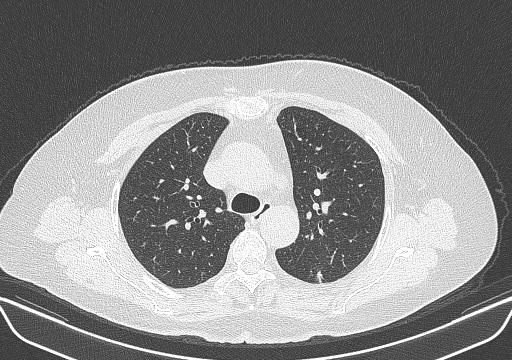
CT of the lungs, 6 axial slices from top to bottom, lung window.
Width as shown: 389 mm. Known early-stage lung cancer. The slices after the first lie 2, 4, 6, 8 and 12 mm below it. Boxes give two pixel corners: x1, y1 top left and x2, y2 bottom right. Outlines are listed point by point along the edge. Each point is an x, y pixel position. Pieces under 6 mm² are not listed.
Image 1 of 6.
A nodule is seen in the upper left lung, posteriorly; it measures about 13 x 10 mm here. Its edge follows 322,267 327,270 329,273 327,275 325,274 324,275 325,278 323,280 320,278 316,281 314,278.
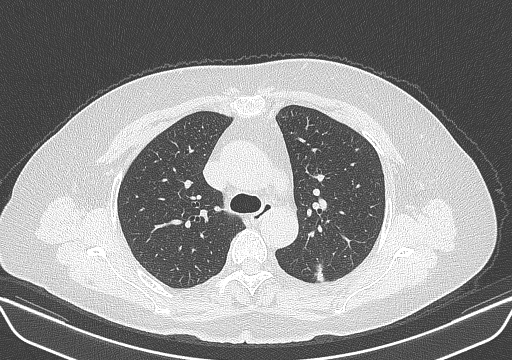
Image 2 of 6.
The nodule measures about 19 by 15 mm here.
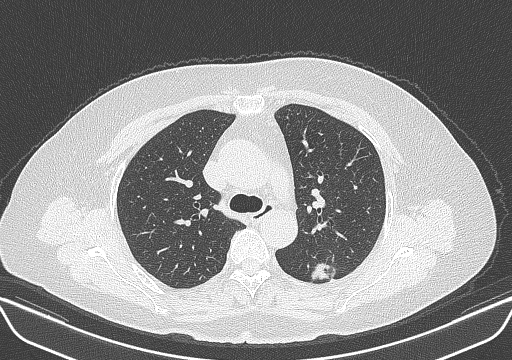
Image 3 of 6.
It measures about 20 by 15 mm on this slice.
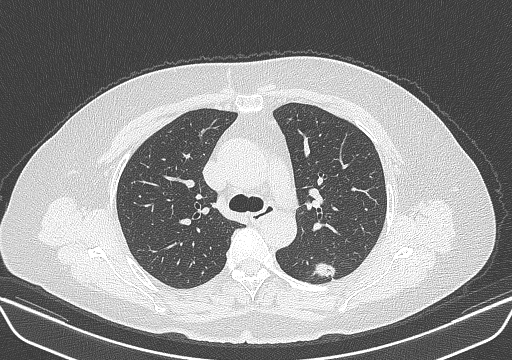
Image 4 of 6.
This slice shows a nodule within the upper left lung, with aerated lung around it, toward the back, about 2.0 x 1.5 cm.
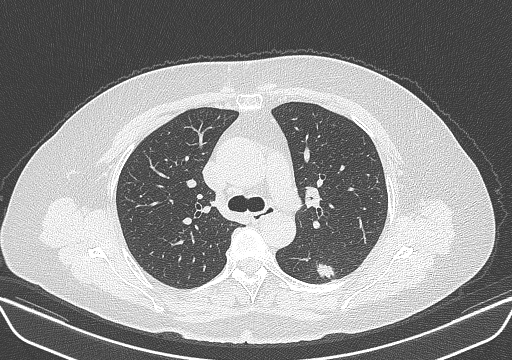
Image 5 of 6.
It measures about 16 x 14 mm on this slice.
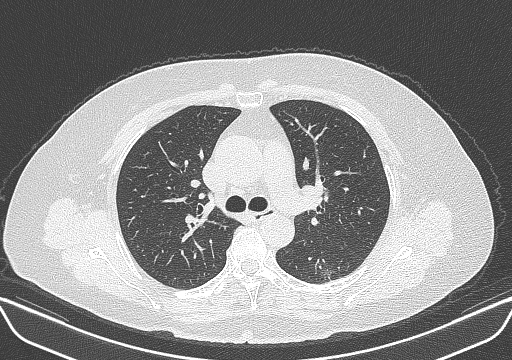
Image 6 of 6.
This slice shows a nodule in the left lung, surrounded by aerated lung, posteriorly, about 11 x 8 mm. The tumor is larger on the slices above. Position: x1=320 y1=267 x2=332 y2=278.
Conclusion: The nodule measures 20 by 15 mm at its widest and spans 13 mm craniocaudally. This is the known early-stage lung cancer.